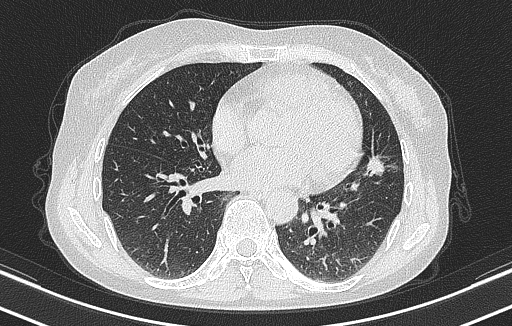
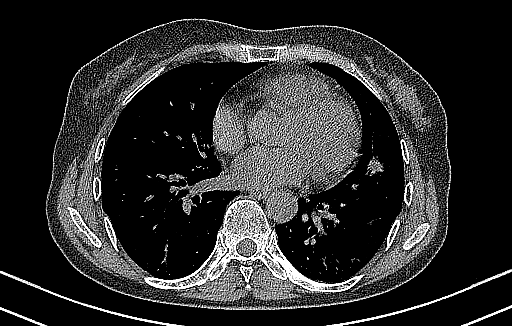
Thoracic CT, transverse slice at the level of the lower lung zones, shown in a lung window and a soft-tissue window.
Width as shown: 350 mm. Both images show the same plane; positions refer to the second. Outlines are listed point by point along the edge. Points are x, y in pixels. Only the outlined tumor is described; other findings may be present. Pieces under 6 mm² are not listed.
FINDINGS: Solid nodule in the lower left lung, surrounded by aerated lung, about 16 by 14 mm in this plane. It has a median attenuation of about 10 HU. Its outline runs through 375,156 381,159 383,162 384,172 381,175 375,175 371,178 366,172 366,166 368,161 372,160.
Summary: Concerning for primary lung cancer.